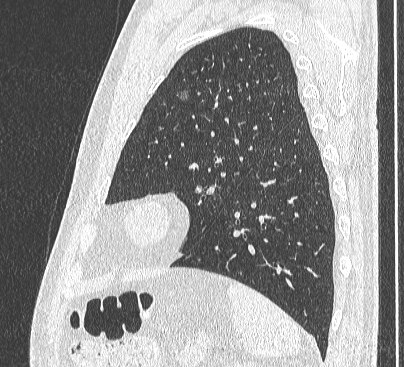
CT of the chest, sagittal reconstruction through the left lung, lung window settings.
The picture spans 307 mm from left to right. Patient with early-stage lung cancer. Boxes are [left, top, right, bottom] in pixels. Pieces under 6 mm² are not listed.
{"findings": "There is a nodule within the upper left lung, with aerated lung around it, toward the front, measuring about 9 x 7 mm on this plane.", "position": "It lies within [180, 90, 189, 98].", "impression": "This is the known early-stage lung cancer."}